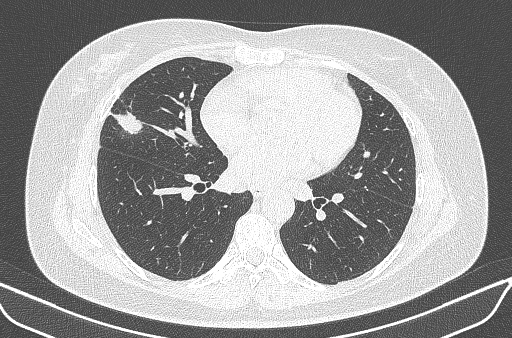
CT of the chest, transverse slice, lung window (level -650, width 1500 HU).
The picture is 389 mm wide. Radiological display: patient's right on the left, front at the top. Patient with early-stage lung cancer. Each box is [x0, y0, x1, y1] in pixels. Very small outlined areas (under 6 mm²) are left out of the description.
Description: This slice shows a solid nodule in the mid right lung, surrounded by aerated lung, anteriorly, about 2.2 x 1.6 cm. Its bounding box is [118, 111, 144, 134].
Impression: In keeping with the known early-stage lung cancer.